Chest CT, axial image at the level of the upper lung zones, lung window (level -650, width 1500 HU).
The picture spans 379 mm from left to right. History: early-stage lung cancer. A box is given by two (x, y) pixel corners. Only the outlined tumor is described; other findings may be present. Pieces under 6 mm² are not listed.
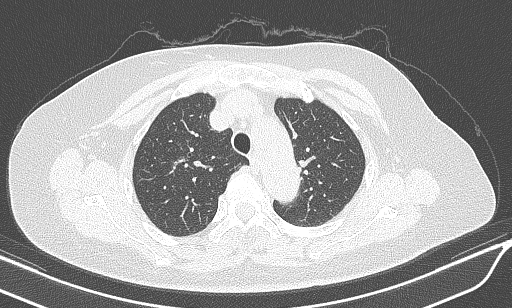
Findings: Lesion within the upper right lung, with aerated lung around it, about 6 x 5 mm in this plane. The tumor is larger on the slices above. Location on the image: (171, 162)-(177, 169).